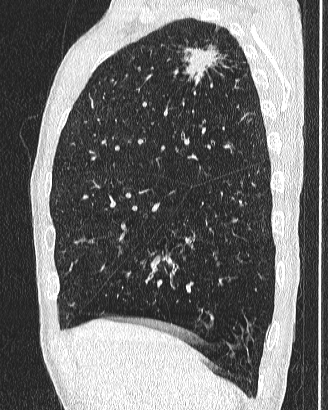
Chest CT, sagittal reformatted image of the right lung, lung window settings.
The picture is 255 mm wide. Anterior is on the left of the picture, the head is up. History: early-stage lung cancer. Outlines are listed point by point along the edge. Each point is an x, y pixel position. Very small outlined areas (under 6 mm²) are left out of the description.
FINDINGS: This plane shows a solid nodule in the upper right lung, surrounded by aerated lung, about 33 x 24 mm. Its outline runs through (211, 44) (215, 45) (217, 48) (217, 57) (215, 58) (214, 62) (207, 69) (206, 72) (203, 73) (200, 80) (195, 81) (194, 78) (190, 77) (189, 73) (186, 72) (185, 55) (188, 52) (190, 45) (201, 46).
IMPRESSION: This is the known early-stage lung cancer.